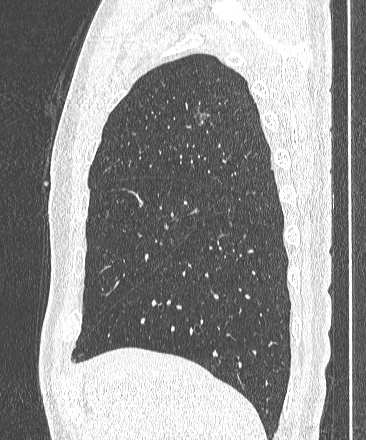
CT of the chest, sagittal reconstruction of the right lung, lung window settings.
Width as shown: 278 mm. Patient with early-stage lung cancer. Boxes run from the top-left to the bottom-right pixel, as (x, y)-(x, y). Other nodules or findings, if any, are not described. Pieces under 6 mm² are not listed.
- Findings: This plane shows a nodule within the upper right lung, with aerated lung around it, about 1.6 x 1.3 cm.
- Position: Its bounding box is (190, 109)-(207, 125).
- Impression: This is the known early-stage lung cancer.